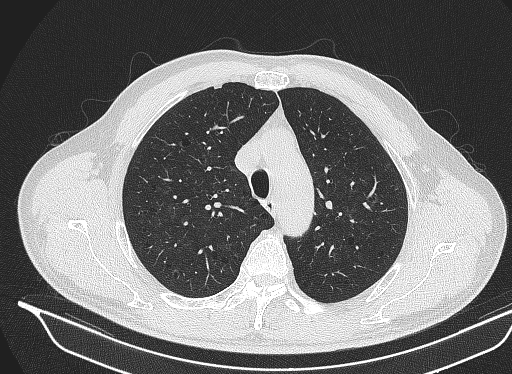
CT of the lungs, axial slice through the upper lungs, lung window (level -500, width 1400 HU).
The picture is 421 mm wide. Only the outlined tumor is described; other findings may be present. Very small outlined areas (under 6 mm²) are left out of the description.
On this image: There is a nodule in the upper left lung, surrounded by aerated lung, measuring about 21 x 16 mm on this slice.
IMPRESSION: Primary lung cancer should be considered.